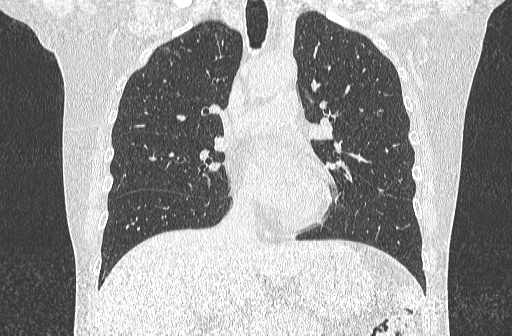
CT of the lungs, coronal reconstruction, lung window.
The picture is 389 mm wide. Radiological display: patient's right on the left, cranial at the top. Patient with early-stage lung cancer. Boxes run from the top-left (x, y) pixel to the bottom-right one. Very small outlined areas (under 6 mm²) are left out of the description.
Description: This plane shows a nodule in the upper right lung, surrounded by aerated lung, about 15 x 8 mm. Its bounding box is (163, 45) to (178, 58).
Impression: In keeping with the known early-stage lung cancer.